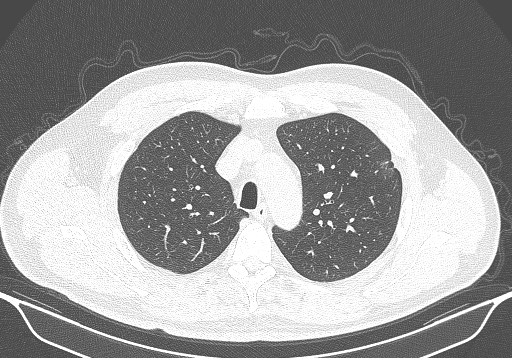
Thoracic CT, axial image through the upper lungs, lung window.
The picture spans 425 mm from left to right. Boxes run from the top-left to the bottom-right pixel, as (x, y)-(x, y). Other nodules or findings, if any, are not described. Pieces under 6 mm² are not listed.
Findings: This slice shows a nodule within the upper left lung, with aerated lung around it, about 9 by 7 mm. Location on the image: (381, 160)-(388, 170).
Impression: Concerning for primary lung cancer.